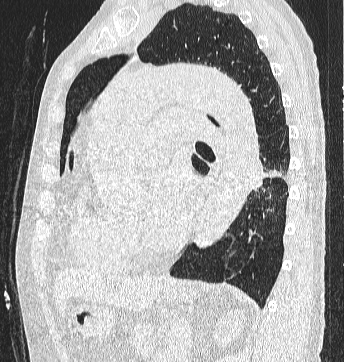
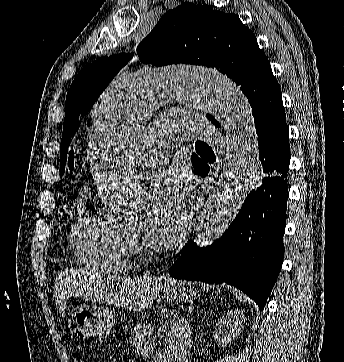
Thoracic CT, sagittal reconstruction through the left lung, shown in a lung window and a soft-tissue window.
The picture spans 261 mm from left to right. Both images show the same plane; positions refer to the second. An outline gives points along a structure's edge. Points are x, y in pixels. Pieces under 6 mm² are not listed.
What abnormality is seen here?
A lesion is seen within the mid left lung, posteriorly; it measures about 2.3 x 1.9 cm here. This plane passes near the tumor's edge.
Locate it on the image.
Its edge follows 259,165 262,167 264,171 267,167 277,167 279,170 278,178 271,177 265,178 264,175 262,178 262,187 260,186 256,187 256,180 253,178 253,175 256,173 255,166.